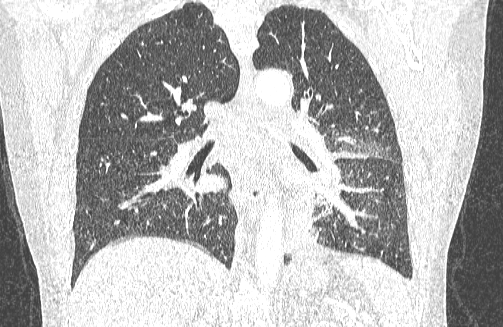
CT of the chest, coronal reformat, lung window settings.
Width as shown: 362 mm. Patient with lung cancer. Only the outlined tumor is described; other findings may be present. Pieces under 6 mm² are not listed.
{"findings": "This plane shows a lesion within the lower left lung, about 17 by 16 mm. This plane passes near the tumor's edge."}